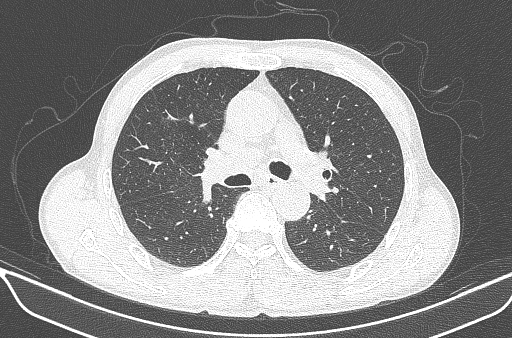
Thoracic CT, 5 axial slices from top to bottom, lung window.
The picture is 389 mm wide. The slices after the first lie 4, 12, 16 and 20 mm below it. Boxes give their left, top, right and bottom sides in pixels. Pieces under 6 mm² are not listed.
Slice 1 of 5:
A lesion is seen within the mid right lung, with aerated lung around it, toward the front; it measures about 9 x 5 mm here. The tumor is larger on the slices below. Location on the image: left=160, top=115, right=171, bottom=120.
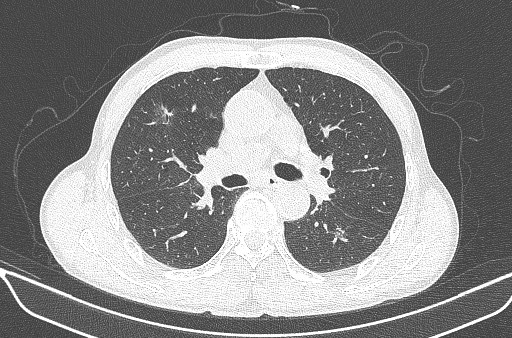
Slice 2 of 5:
The lesion measures about 20 x 19 mm here. Position: left=153, top=104, right=177, bottom=126.
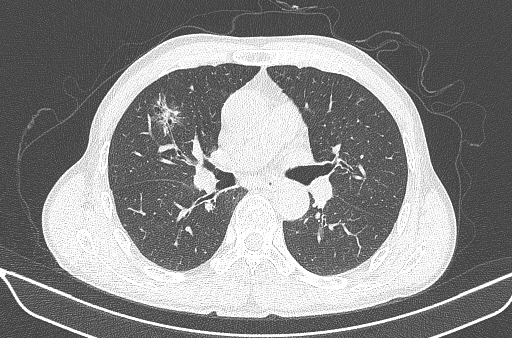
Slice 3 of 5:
The mass measures about 31 x 24 mm here. Its bounding box is left=152, top=98, right=182, bottom=135.
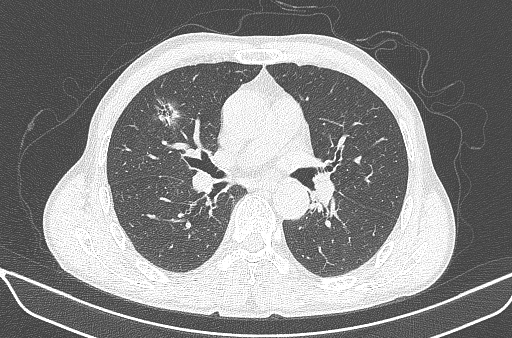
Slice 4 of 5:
The lesion measures about 27 x 22 mm here. Position: left=154, top=99, right=181, bottom=130.
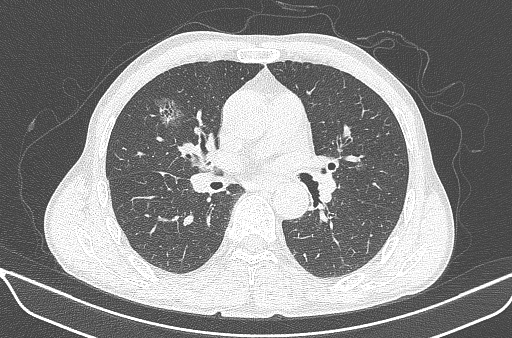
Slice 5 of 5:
The lesion measures about 27 by 20 mm here. Position: left=155, top=98, right=184, bottom=127.
Impression: The mass measures 3.1 x 2.4 cm at its widest and spans 28 mm craniocaudally. Concerning for primary lung cancer.